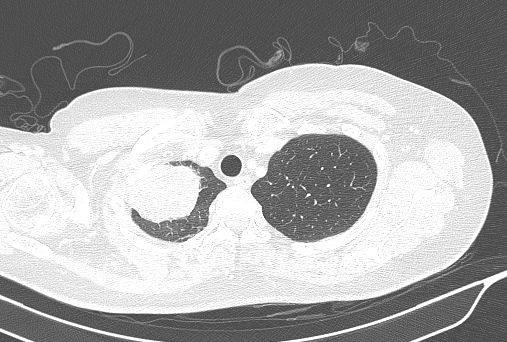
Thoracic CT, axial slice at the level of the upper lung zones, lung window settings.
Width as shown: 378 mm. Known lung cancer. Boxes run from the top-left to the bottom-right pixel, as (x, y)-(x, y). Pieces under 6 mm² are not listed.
FINDINGS: A solid mass is seen within the upper right lung; it measures about 57 x 43 mm here. It lies within (127, 163)-(201, 222).
Summary: This is the known lung cancer.